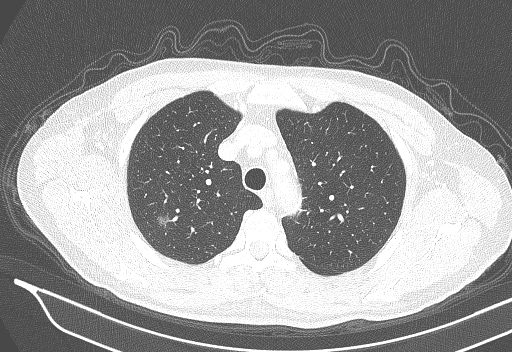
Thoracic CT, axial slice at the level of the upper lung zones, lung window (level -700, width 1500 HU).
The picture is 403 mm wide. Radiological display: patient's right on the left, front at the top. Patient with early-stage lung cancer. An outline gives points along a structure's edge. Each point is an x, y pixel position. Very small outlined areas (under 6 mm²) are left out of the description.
There is a nodule in the upper right lung, surrounded by aerated lung, measuring about 12 x 12 mm on this slice. Its outline runs through (164, 214) (167, 214) (170, 217) (169, 219) (170, 222) (166, 228) (162, 227) (158, 223) (157, 219) (158, 216). This is the known early-stage lung cancer.